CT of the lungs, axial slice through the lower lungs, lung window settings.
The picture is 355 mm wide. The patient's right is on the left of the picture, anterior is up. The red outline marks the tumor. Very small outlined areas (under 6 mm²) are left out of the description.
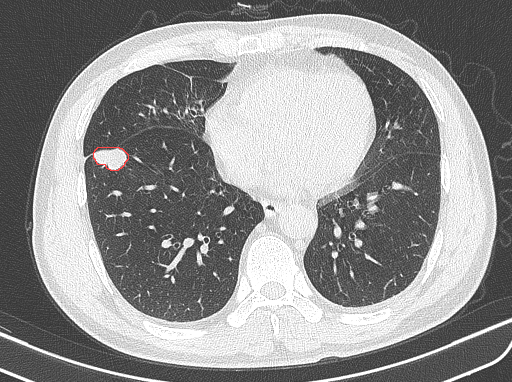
- Findings: There is a solid nodule in the lower right lung, surrounded by aerated lung, measuring about 24 x 16 mm on this slice.
- Impression: Suspicious for primary lung cancer.